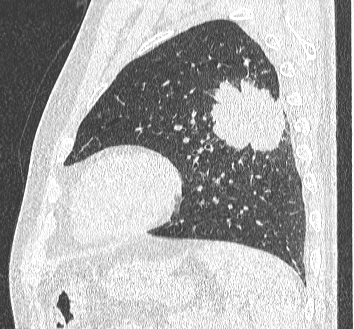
CT of the lungs, sagittal reconstruction of the left lung, lung window settings.
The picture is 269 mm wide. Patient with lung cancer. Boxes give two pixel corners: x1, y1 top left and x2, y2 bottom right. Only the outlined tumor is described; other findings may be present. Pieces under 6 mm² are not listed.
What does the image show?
This plane shows a solid mass within the mid left lung, toward the back, about 64 x 55 mm. This is the known lung cancer.
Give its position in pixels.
It lies within x1=211 y1=83 x2=285 y2=153.